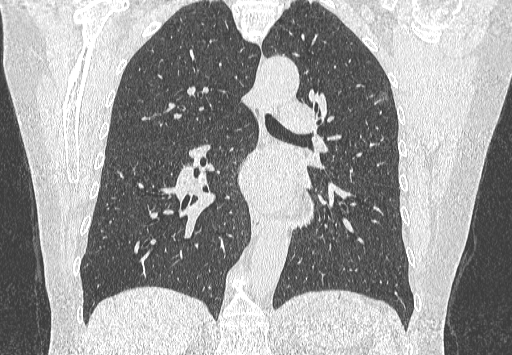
CT of the chest, coronal reformat, lung window (level -600, width 1600 HU).
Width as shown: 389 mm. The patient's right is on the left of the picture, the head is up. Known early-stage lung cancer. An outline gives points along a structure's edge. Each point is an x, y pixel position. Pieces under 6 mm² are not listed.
On this image: Nodule within the left lung, with aerated lung around it, about 14 x 10 mm in this plane. Its outline runs through (381, 90) (386, 91) (386, 99) (384, 102) (382, 100) (380, 104) (377, 103) (374, 104) (373, 96) (375, 93) (378, 93).
IMPRESSION: In keeping with the known early-stage lung cancer.